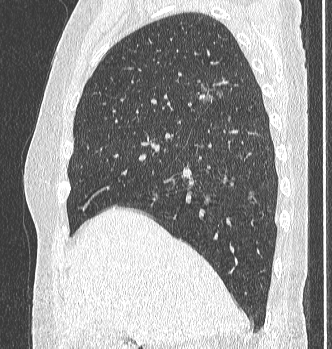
Thoracic CT, sagittal reformat of the right lung, lung window.
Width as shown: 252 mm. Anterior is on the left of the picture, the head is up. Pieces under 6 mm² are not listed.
On this image: This plane shows a nodule within the upper right lung, with aerated lung around it, toward the back, about 21 by 15 mm.
IMPRESSION: Primary lung cancer should be considered.